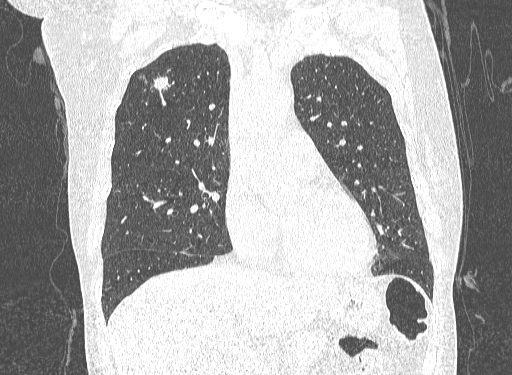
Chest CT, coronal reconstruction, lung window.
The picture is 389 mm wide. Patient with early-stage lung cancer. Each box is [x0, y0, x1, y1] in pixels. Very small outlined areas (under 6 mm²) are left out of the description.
Solid nodule within the upper right lung, with aerated lung around it, about 16 by 14 mm in this plane. It lies within [153, 76, 170, 95]. This is the known early-stage lung cancer.